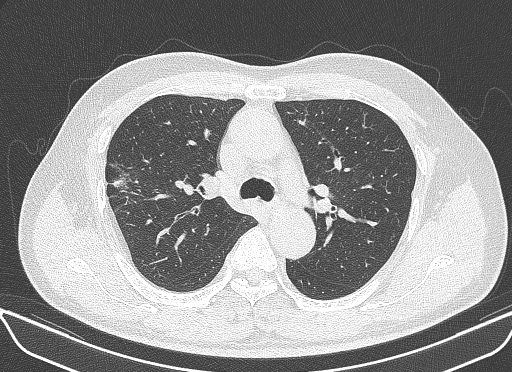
CT of the lungs, axial image, lung window (level -600, width 1500 HU).
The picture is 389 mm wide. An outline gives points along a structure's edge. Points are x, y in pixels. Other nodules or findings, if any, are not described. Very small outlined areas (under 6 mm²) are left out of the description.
{"findings": "A lesion is seen in the right lung, surrounded by aerated lung; it measures about 20 x 12 mm here. The tumor is larger on the slices above.", "position": "(120, 179) (127, 180) (125, 193) (130, 196) (130, 199) (128, 201) (124, 199) (125, 195) (121, 192) (122, 189) (119, 186) (114, 187) (112, 185) (112, 182) (114, 180)."}